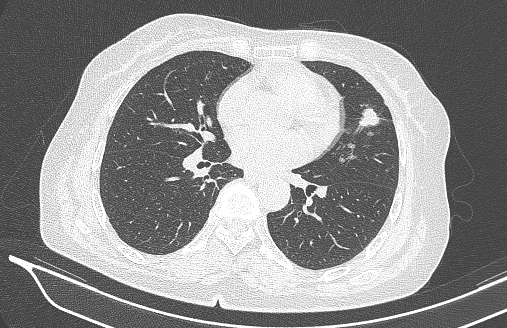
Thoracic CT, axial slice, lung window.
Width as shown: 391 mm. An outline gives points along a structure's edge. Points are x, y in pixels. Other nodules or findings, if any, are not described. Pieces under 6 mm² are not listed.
Findings: A solid nodule is seen in the left lung, surrounded by aerated lung; it measures about 1.9 x 1.7 cm here. Its outline runs through 366,106 377,110 379,112 377,115 379,122 377,124 369,126 359,125 360,123 359,121 363,115 364,108.
Conclusion: Concerning for primary lung cancer.